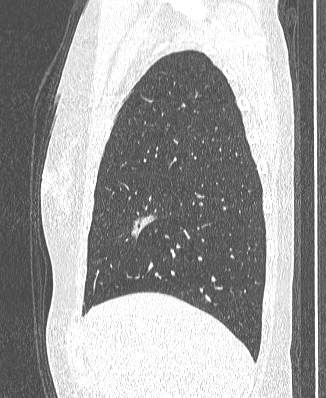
CT of the lungs, sagittal reconstruction through the right lung, lung window (level -700, width 1500 HU).
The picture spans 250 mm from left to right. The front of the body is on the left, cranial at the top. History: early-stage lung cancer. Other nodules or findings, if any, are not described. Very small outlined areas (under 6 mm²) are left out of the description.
- Findings: A nodule is seen in the lower right lung, surrounded by aerated lung; it measures about 26 x 13 mm here.
- Impression: This is the known early-stage lung cancer.